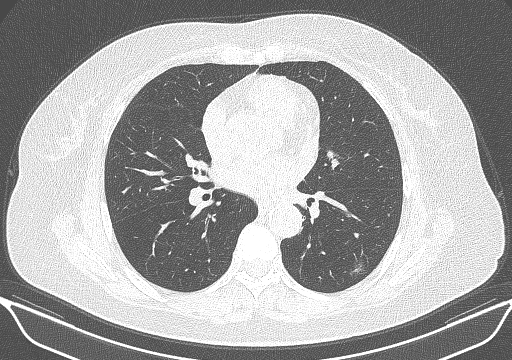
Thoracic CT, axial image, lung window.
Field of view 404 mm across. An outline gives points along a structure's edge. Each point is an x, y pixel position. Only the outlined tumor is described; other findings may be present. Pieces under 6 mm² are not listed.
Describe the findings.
A pure ground-glass nodule is seen within the mid left lung, posteriorly; it measures about 1.8 x 1.4 cm here. Primary lung cancer should be considered.
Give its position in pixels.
Its outline runs through (360, 260) (365, 264) (363, 267) (365, 272) (364, 277) (362, 279) (358, 278) (356, 280) (350, 279) (349, 275) (351, 274) (350, 273) (351, 266) (353, 265) (354, 261).